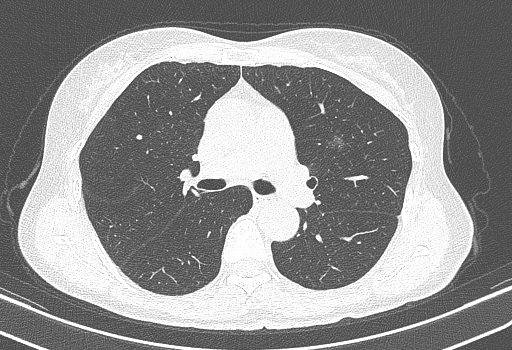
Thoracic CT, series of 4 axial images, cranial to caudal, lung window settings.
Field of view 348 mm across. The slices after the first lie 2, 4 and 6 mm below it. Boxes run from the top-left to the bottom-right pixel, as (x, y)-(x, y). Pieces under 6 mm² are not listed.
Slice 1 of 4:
A nodule is seen in the left lung, surrounded by aerated lung; it measures about 11 x 10 mm here. Position: (329, 136)-(344, 149).
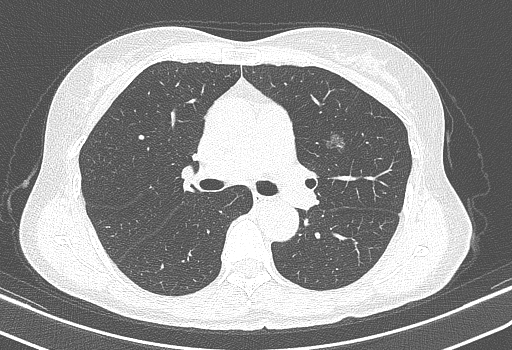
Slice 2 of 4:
It measures about 1.4 x 1.2 cm on this slice. Position: (327, 135)-(346, 150).
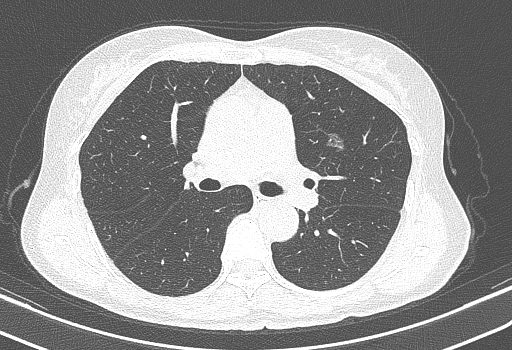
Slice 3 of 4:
A nodule is seen in the mid left lung, surrounded by aerated lung; it measures about 1.5 x 1.2 cm here. Its bounding box is (326, 133)-(344, 150).
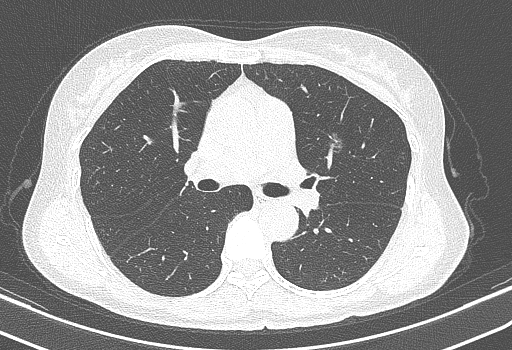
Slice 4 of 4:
At this level it is about 14 by 11 mm. Its bounding box is (328, 134)-(342, 150).
Impression: Nodule measuring 1.5 x 1.2 cm on its widest slice and 12 mm from top to bottom, volume about 0.84 mL. Concerning for primary lung cancer.